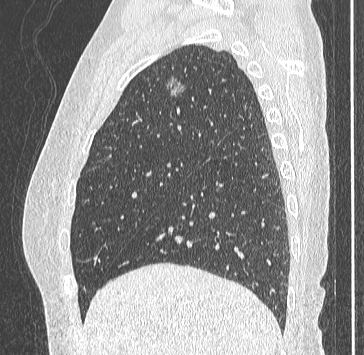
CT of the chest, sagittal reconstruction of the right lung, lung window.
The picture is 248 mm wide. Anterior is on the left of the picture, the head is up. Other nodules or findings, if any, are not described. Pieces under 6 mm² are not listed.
There is a nodule in the upper right lung, surrounded by aerated lung, measuring about 15 x 14 mm on this plane. Suspicious for primary lung cancer.